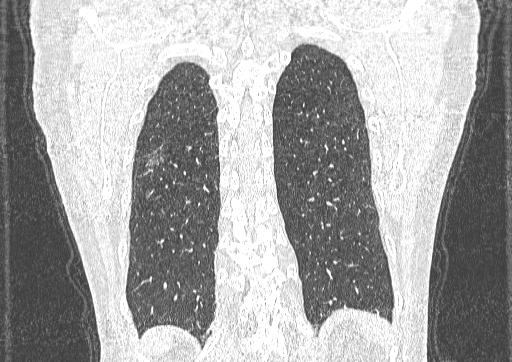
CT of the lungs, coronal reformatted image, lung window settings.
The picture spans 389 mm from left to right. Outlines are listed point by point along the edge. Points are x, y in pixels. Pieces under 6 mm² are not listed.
FINDINGS: A nodule is seen within the mid right lung, with aerated lung around it; it measures about 1.4 x 1.1 cm here. Outline: 153,151 158,151 160,155 159,166 148,165 149,159 151,158.
Impression: Primary lung cancer should be considered.